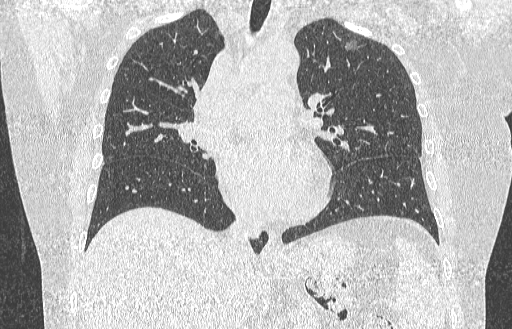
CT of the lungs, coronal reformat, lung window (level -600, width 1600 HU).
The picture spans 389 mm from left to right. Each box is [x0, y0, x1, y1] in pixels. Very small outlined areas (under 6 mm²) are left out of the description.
A nodule is seen in the upper left lung, surrounded by aerated lung; it measures about 1.4 x 1.3 cm here. It lies within [345, 38, 359, 52]. Primary lung cancer should be considered.